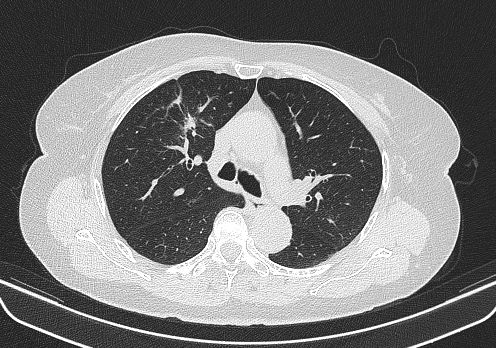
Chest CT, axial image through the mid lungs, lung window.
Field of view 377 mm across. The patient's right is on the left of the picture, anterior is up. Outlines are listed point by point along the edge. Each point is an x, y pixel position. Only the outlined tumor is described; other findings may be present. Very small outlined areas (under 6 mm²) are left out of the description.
This slice shows a nodule in the mid right lung, surrounded by aerated lung, toward the front, about 18 by 13 mm. Its outline runs through 188,114 191,115 192,117 194,116 197,117 199,120 197,125 199,130 194,136 191,135 190,133 185,132 186,124 185,117. Primary lung cancer should be considered.